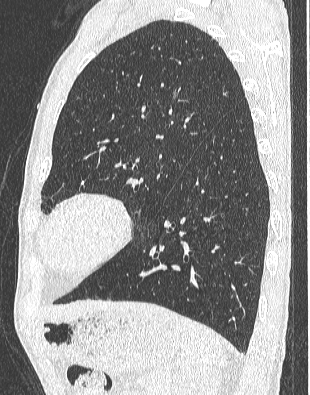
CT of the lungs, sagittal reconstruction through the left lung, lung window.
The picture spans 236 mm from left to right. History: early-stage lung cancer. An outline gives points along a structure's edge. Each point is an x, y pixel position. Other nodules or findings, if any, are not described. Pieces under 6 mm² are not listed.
This plane shows a lesion within the upper left lung, with aerated lung around it, about 11 by 6 mm. Only the margin of the tumor lies in this plane. Outline: 177,86 181,87 180,94 177,95 175,98 173,98 172,93.